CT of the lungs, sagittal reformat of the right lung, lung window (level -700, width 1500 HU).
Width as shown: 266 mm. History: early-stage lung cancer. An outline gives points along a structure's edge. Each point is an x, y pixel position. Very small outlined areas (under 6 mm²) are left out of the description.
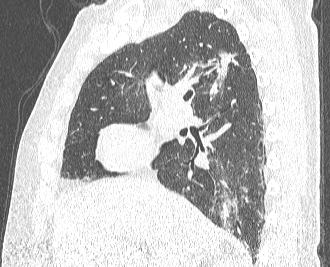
{"findings": "A lesion is seen in the upper right lung, posteriorly; it measures about 20 x 18 mm here.", "position": "Its outline runs through 222,53 229,53 230,55 232,55 233,57 236,58 237,62 237,68 236,68 236,64 234,62 227,63 227,73 225,76 223,76 215,68 216,64 220,60 220,55.", "impression": "This is the known early-stage lung cancer."}